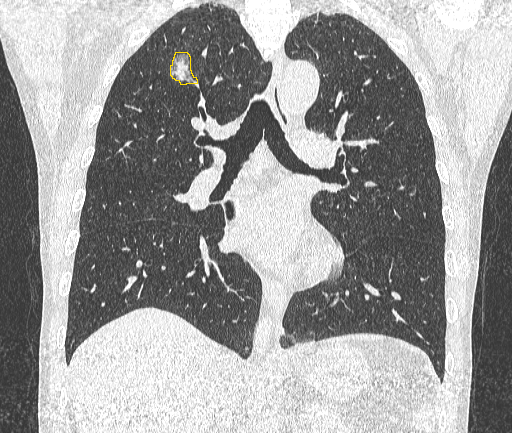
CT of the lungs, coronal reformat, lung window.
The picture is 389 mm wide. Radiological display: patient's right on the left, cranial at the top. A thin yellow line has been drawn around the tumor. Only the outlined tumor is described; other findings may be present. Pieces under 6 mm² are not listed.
On this image: A nodule is seen in the upper right lung, surrounded by aerated lung; it measures about 2.8 x 2.0 cm here.
Summary: Concerning for primary lung cancer.